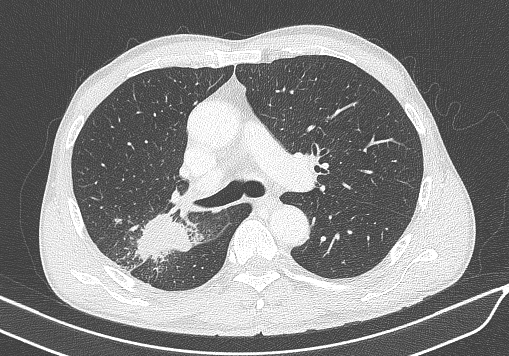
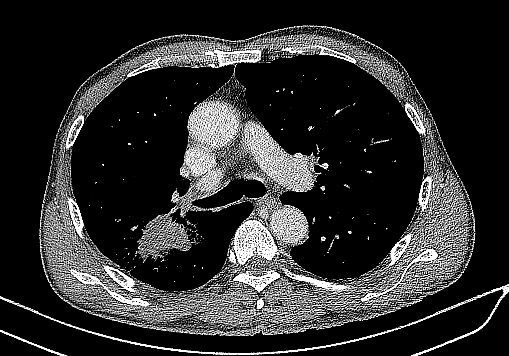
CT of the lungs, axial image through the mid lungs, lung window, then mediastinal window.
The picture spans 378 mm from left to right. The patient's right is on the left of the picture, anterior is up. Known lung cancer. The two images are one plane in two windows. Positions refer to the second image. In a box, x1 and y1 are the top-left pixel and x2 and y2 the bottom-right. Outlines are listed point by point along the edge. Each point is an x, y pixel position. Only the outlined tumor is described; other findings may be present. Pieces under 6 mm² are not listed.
- Findings: Two separate areas of tumor are outlined on this slice. The tumor lies within the mid right lung, posteriorly. Part 1 measures about 5.0 x 4.1 cm. Part 2 measures about 9 x 4 mm.
- Appearance: The largest has a median density of about 30 HU.
- Position: Part 1. Location on the image: x1=135 y1=211 x2=199 y2=269. Part 2. Its edge follows 183,255 185,256 183,259 178,261 174,260 175,258.
- Impression: This is the known lung cancer.